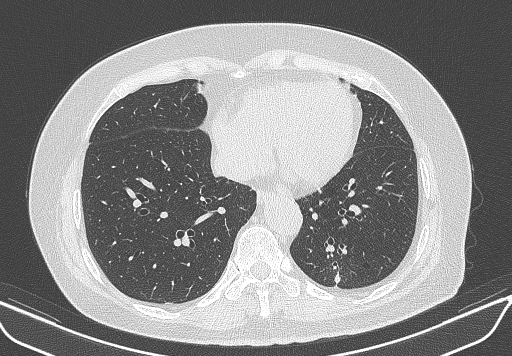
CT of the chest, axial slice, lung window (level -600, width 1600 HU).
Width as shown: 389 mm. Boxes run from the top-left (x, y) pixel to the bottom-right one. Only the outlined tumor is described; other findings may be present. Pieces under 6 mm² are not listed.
This slice shows a nodule in the lower left lung, surrounded by aerated lung, posteriorly, about 14 x 8 mm. The tumor is larger on the slices below. Its bounding box is (333, 268) to (344, 285).